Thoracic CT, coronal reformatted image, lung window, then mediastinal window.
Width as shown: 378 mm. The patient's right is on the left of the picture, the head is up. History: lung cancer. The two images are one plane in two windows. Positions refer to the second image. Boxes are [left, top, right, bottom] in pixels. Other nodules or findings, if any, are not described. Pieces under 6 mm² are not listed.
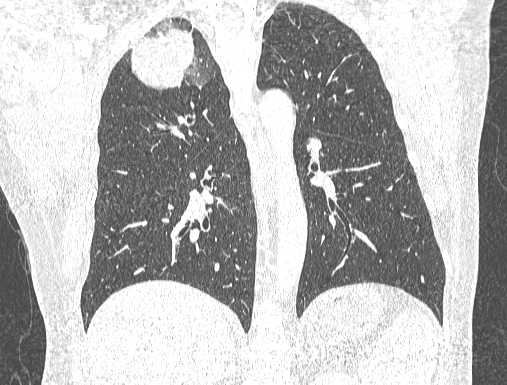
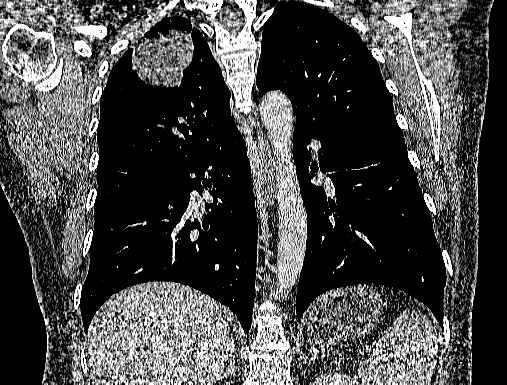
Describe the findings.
There is a solid mass in the upper right lung, measuring about 5.8 x 4.6 cm on this plane. This is the known lung cancer.
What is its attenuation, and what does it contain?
It has a median density of about 30 HU.
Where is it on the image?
Its bounding box is [130, 25, 196, 91].